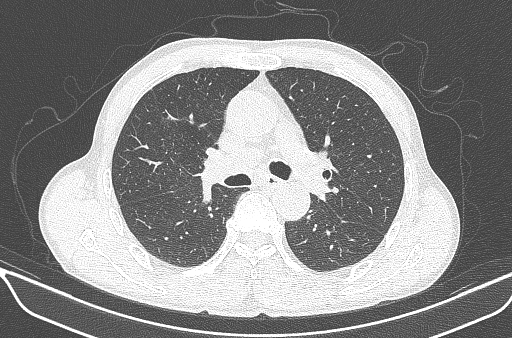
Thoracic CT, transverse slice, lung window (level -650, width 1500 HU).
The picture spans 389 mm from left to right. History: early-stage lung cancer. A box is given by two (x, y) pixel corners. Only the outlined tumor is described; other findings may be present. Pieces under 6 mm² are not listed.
- Findings: Lesion in the mid right lung, surrounded by aerated lung, toward the front, about 9 by 5 mm in this plane. The tumor is larger on the slices below.
- Position: (160, 115)-(171, 120).